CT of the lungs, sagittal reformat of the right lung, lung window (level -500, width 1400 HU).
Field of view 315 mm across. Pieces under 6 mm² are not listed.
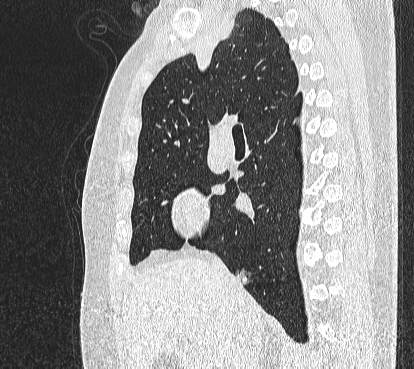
{"findings": "Nodule in the lower right lung, about 17 x 14 mm in this plane.", "impression": "Suspicious for primary lung cancer."}